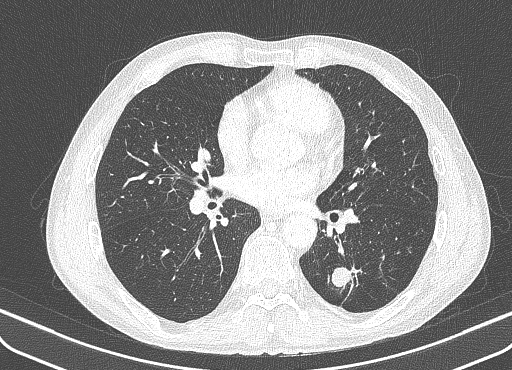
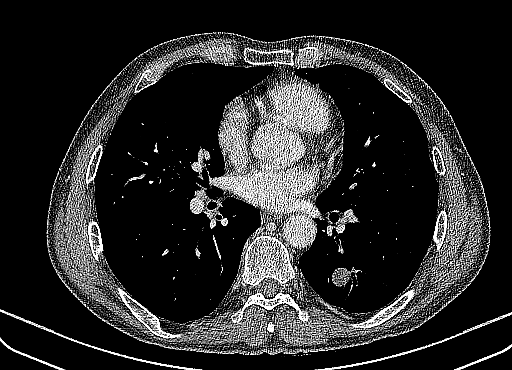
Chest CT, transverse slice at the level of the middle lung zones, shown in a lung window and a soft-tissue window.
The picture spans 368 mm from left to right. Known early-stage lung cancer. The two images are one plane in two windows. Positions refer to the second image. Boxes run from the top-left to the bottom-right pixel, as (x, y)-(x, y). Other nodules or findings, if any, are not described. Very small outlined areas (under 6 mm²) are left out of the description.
On this image: Solid nodule in the mid left lung, surrounded by aerated lung, toward the back, about 25 x 16 mm in this plane. It has a median CT number of about 10 HU. Position: (331, 264)-(363, 288).
Summary: In keeping with the known early-stage lung cancer.